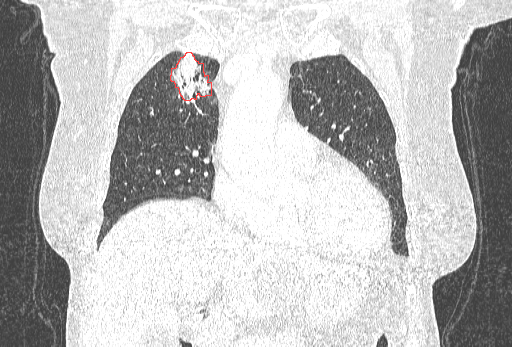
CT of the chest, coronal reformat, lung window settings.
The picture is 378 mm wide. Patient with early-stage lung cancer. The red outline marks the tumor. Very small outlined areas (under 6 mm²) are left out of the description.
This plane shows a mass in the upper right lung, about 35 x 26 mm. In keeping with the known early-stage lung cancer.